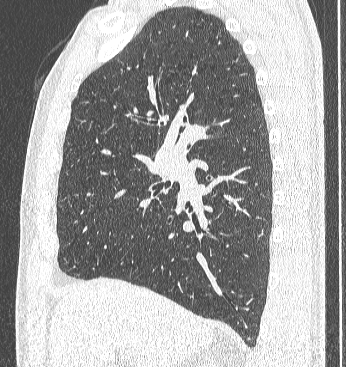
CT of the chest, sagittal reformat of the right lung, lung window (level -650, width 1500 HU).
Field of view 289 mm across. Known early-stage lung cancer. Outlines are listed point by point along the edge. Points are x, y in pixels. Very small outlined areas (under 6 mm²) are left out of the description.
FINDINGS: This plane shows a solid nodule within the mid right lung, about 2.2 x 2.1 cm. Its outline runs through 196,122 203,124 207,128 207,131 205,134 205,139 201,140 197,144 190,145 188,143 188,136 184,133 185,124 189,123 193,124.
Summary: This is the known early-stage lung cancer.